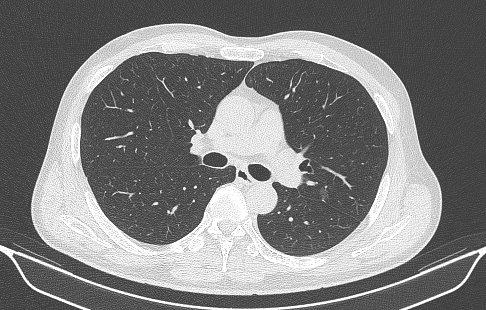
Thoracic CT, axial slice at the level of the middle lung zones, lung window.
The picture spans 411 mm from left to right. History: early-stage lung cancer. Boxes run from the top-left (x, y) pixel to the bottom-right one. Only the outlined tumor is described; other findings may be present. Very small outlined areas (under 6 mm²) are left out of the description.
FINDINGS: This slice shows a nodule in the mid left lung, surrounded by aerated lung, about 11 x 10 mm. It lies within (318, 189) to (329, 199).
Conclusion: This is the known early-stage lung cancer.